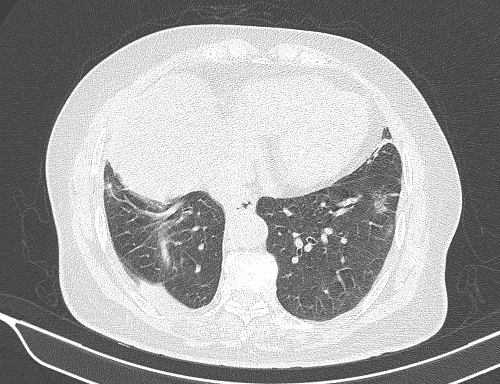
CT of the lungs, series of 6 axial images, cranial to caudal, lung window settings.
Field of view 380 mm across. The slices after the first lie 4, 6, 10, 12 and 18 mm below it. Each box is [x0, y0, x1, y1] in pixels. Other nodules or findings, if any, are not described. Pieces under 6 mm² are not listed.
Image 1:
There is a nodule in the lower left lung, surrounded by aerated lung, measuring about 11 by 8 mm on this slice. This slice lies near the upper end of the tumor. Its bounding box is [380, 197, 386, 210].
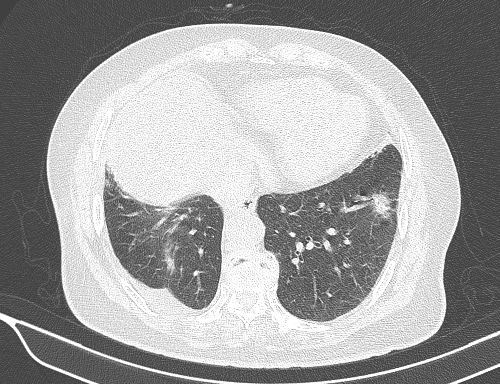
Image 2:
The solid nodule measures about 20 by 13 mm here.
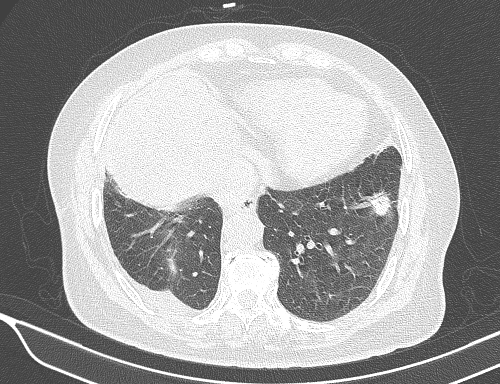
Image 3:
At this level it is about 20 x 14 mm.
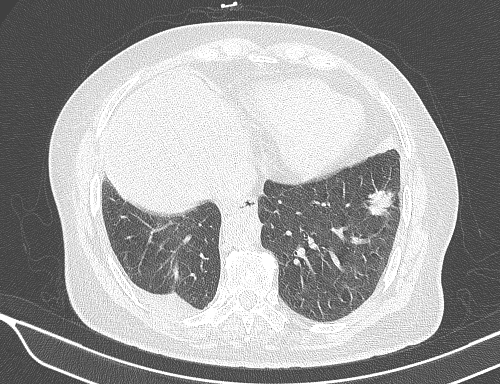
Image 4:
The solid nodule measures about 23 x 19 mm here.
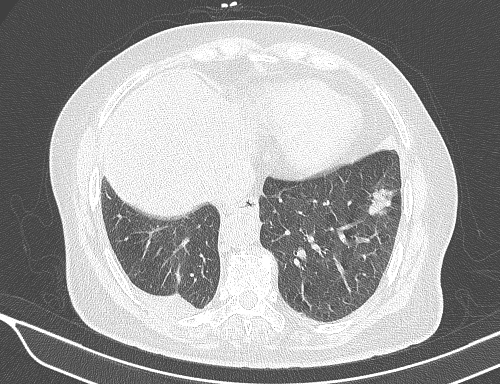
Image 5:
It measures about 2.5 x 1.7 cm on this slice.
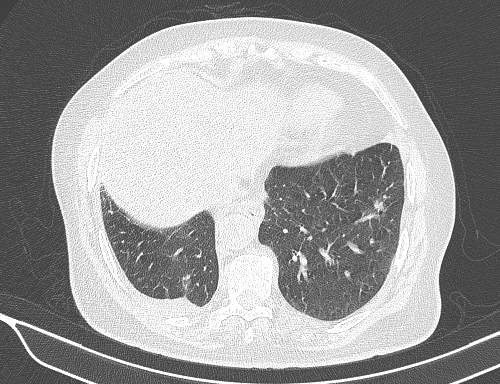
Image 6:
It measures about 9 by 7 mm on this slice. This slice lies near the lower end of the tumor. Position: [372, 202, 383, 210].
Impression: Solid nodule measuring 2.3 x 1.9 cm on its widest slice and 20 mm from top to bottom, volume about 3.4 mL. Primary lung cancer should be considered.